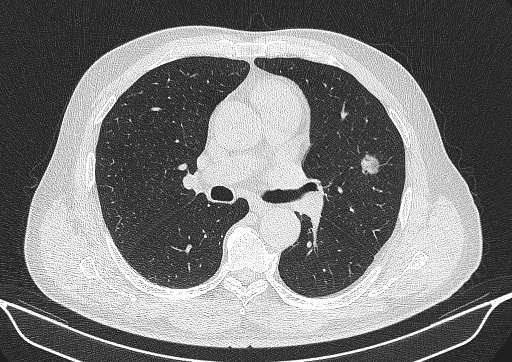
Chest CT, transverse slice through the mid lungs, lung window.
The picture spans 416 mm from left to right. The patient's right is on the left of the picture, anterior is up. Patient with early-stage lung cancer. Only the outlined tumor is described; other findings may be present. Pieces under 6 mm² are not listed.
There is a solid nodule within the mid left lung, with aerated lung around it, measuring about 19 x 18 mm on this slice. This is the known early-stage lung cancer.